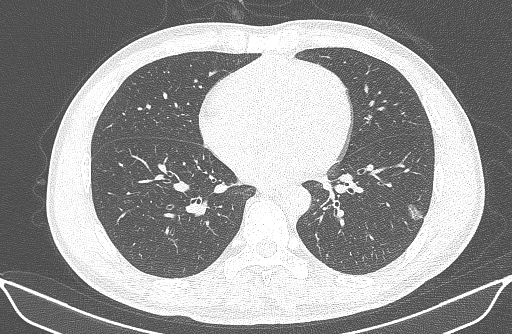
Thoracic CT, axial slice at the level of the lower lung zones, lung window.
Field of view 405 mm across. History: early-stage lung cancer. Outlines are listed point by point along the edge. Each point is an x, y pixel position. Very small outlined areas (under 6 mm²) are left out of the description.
Findings: A nodule is seen in the lower left lung, surrounded by aerated lung, posteriorly; it measures about 1.6 x 1.0 cm here. Its outline runs through (411, 203) (413, 203) (416, 206) (415, 208) (423, 214) (423, 216) (420, 220) (415, 220) (410, 216) (407, 206).
Summary: In keeping with the known early-stage lung cancer.